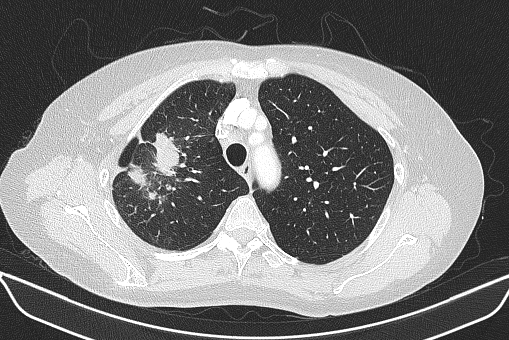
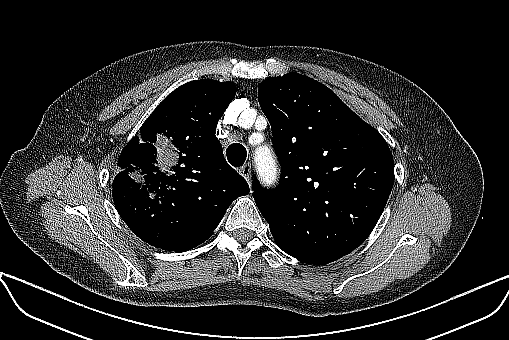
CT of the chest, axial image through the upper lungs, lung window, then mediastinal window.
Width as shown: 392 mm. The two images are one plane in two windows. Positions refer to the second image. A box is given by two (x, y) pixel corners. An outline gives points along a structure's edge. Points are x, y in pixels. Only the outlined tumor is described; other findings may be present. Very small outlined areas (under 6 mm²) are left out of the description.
Description: The outlined tumor is cut in two separate parts on this slice. The tumor lies in the upper right lung, surrounded by aerated lung. Part 1 measures about 47 x 36 mm. Part 2 measures about 4 by 4 mm. Part 1. Its outline runs through (156, 134) (171, 139) (169, 143) (175, 144) (185, 157) (184, 164) (167, 179) (159, 177) (163, 173) (154, 167) (141, 175) (148, 178) (147, 182) (132, 182) (131, 172) (152, 164) (151, 140). Part 2. Its bounding box is (132, 166)-(134, 170).
IMPRESSION: Primary lung cancer should be considered.